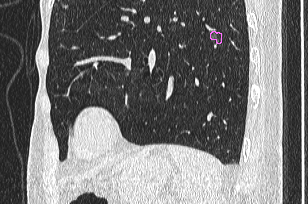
CT of the chest, sagittal reformatted image of the left lung, lung window.
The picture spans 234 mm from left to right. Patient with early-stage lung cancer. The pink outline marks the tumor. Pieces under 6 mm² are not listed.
- Findings: A nodule is seen in the upper left lung, surrounded by aerated lung, toward the back; it measures about 10 by 8 mm here. Only the margin of the tumor lies in this plane.